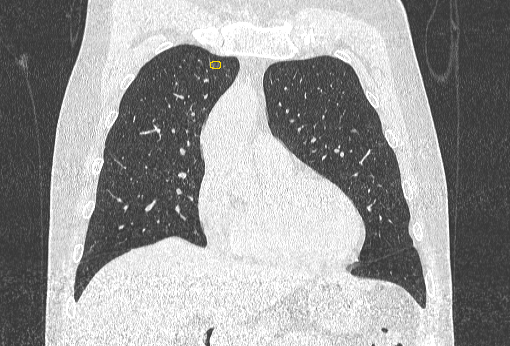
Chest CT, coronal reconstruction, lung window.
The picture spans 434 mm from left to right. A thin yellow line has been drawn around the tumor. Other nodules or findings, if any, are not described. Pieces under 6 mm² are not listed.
On this image: Nodule within the upper right lung, about 8 by 6 mm in this plane.
Summary: Primary lung cancer should be considered.